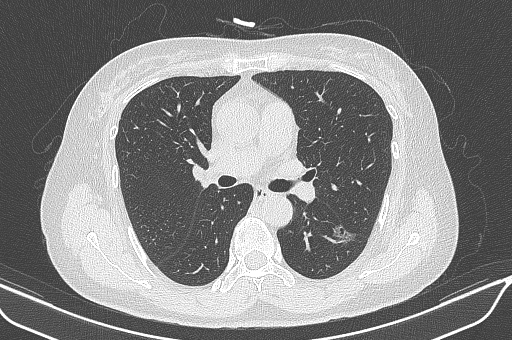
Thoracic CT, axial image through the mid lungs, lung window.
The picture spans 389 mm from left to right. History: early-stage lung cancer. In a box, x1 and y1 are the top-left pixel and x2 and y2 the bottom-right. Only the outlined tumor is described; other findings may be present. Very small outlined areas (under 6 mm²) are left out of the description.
{"findings": "There is a nodule within the mid left lung, with aerated lung around it, toward the back, measuring about 1.9 x 1.6 cm on this slice.", "position": "x1=333 y1=226 x2=354 y2=246.", "impression": "In keeping with the known early-stage lung cancer."}